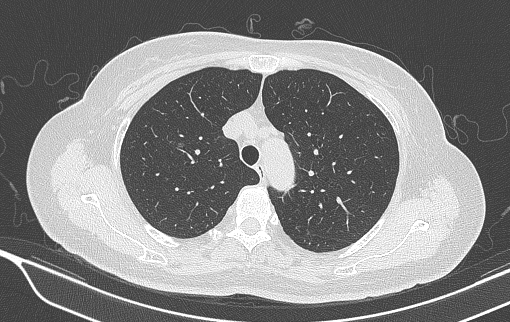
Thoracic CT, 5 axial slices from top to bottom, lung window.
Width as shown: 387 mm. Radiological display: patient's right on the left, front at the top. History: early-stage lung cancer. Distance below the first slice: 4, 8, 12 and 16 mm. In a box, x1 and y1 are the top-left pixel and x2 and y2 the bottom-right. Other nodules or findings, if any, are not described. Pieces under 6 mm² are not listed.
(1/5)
A nodule is seen within the upper right lung, with aerated lung around it; it measures about 13 by 7 mm here. This slice lies near the upper end of the tumor. Location on the image: x1=169 y1=138 x2=185 y2=147.
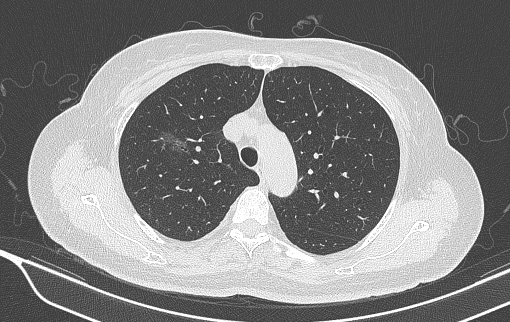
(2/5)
It measures about 24 by 17 mm on this slice. Its bounding box is x1=159 y1=129 x2=187 y2=153.
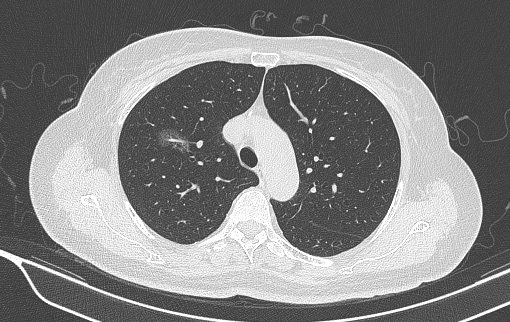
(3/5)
The nodule measures about 3.0 x 2.0 cm here. It lies within x1=158 y1=128 x2=190 y2=155.
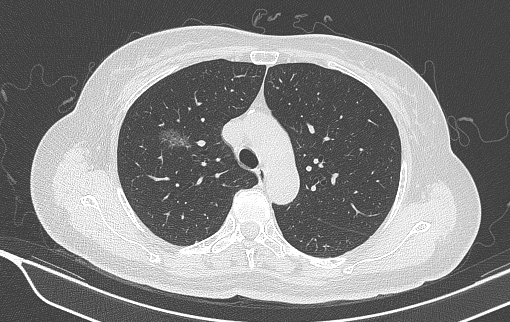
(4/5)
It measures about 27 x 17 mm on this slice. Position: x1=159 y1=128 x2=192 y2=149.
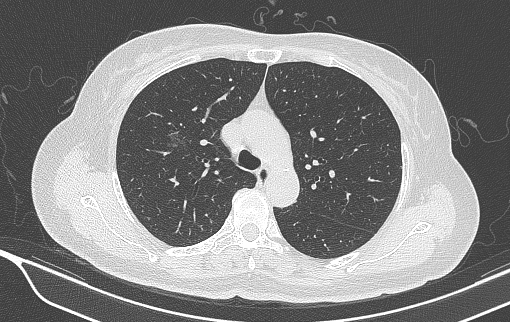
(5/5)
At this level it is about 20 by 16 mm. Location on the image: x1=166 y1=129 x2=189 y2=149.
Summary: Nodule measuring 3.0 x 2.0 cm on its widest slice and 22 mm from top to bottom, volume about 4.5 mL. In keeping with the known early-stage lung cancer.